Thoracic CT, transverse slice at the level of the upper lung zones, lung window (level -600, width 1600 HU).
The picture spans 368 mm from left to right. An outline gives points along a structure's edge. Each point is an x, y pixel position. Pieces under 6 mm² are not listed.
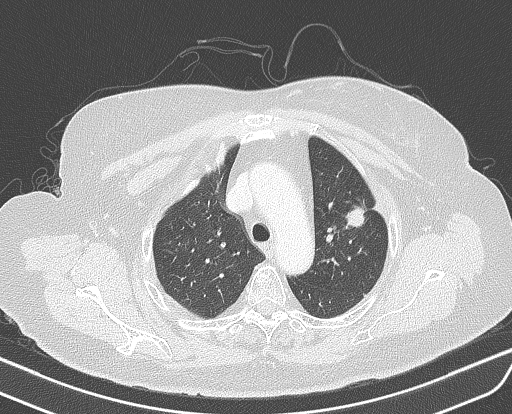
{"findings": "A lesion is seen in the upper left lung, surrounded by aerated lung; it measures about 1.7 x 1.6 cm here. The tumor is larger on the slices below.", "position": "Its edge follows 355,206 360,206 362,208 362,211 367,215 364,224 360,227 350,225 345,220 347,213 352,210."}